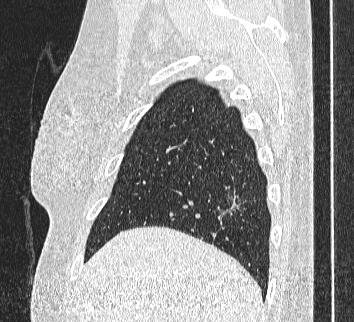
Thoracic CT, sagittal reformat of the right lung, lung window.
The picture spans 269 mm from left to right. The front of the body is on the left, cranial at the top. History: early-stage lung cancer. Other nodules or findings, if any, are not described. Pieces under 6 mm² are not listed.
FINDINGS: Nodule in the lower right lung, surrounded by aerated lung, toward the back, about 18 by 12 mm in this plane.
Conclusion: This is the known early-stage lung cancer.